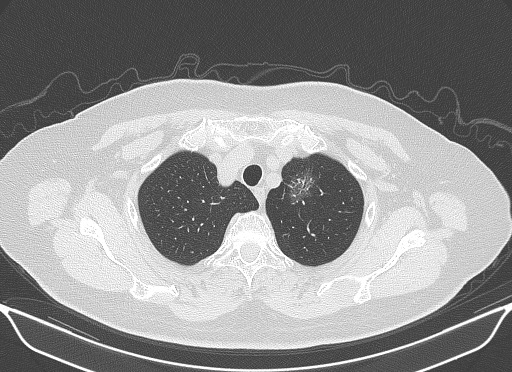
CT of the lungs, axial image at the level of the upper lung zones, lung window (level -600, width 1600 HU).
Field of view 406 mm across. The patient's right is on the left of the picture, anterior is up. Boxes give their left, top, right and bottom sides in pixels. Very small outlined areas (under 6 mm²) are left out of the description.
Mass in the upper left lung, surrounded by aerated lung, about 30 by 21 mm in this plane. Position: left=290, top=171, right=315, bottom=203. Primary lung cancer should be considered.